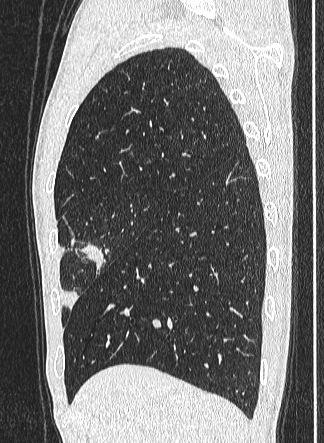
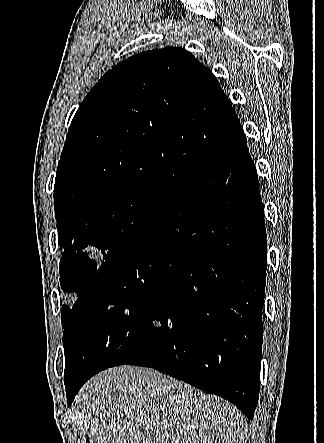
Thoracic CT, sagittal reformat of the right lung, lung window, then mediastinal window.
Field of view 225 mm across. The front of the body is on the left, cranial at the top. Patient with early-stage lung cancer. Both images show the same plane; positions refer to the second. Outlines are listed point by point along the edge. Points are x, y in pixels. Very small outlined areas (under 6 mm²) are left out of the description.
On this image: This plane shows a lesion within the right lung, with aerated lung around it, toward the front, about 16 by 11 mm. Only the margin of the tumor lies in this plane. Its edge follows 87,244 96,245 99,250 104,251 105,256 103,259 90,259 88,252 84,250.